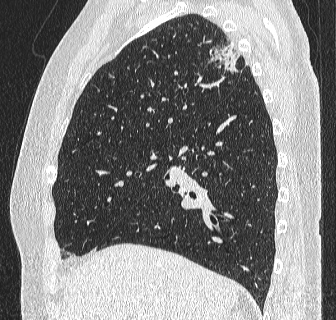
Chest CT, sagittal reformatted image through the right lung, lung window (level -500, width 1400 HU).
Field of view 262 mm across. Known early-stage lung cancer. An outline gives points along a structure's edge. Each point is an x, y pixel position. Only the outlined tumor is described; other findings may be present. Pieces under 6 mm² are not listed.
Description: There is a lesion in the upper right lung, posteriorly, measuring about 2.9 x 2.1 cm on this plane. Outline: (222, 41) (225, 41) (230, 47) (233, 47) (234, 49) (235, 47) (239, 49) (239, 53) (241, 54) (240, 61) (241, 67) (236, 72) (228, 71) (225, 66) (218, 66) (216, 62) (208, 62) (208, 56) (210, 55) (209, 51) (212, 47) (216, 44) (220, 44).
Summary: In keeping with the known early-stage lung cancer.